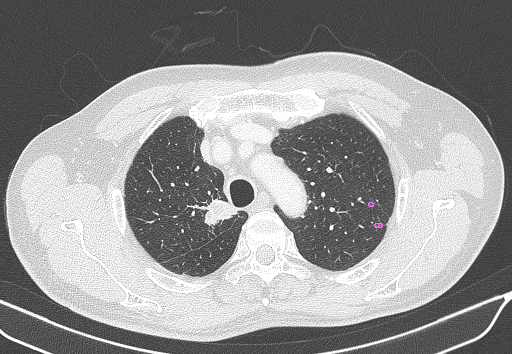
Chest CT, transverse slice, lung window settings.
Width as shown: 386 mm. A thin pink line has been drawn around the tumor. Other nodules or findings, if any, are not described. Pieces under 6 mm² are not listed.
On this image: A lesion is seen within the upper left lung, with aerated lung around it; it measures about 5 by 2 mm here. This slice lies near the upper end of the tumor.